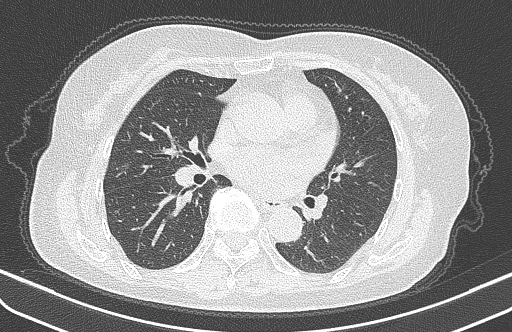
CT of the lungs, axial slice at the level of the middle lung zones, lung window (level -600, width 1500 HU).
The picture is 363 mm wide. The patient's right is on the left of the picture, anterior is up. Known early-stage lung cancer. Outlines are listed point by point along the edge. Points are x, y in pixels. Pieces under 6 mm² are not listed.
FINDINGS: There is a nodule in the mid right lung, surrounded by aerated lung, measuring about 12 x 8 mm on this slice. Its outline runs through 123,158 127,160 127,171 125,173 119,173 117,172 117,168 121,164 121,160.
Conclusion: This is the known early-stage lung cancer.